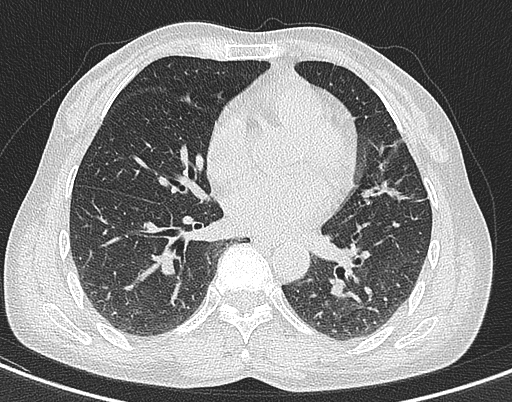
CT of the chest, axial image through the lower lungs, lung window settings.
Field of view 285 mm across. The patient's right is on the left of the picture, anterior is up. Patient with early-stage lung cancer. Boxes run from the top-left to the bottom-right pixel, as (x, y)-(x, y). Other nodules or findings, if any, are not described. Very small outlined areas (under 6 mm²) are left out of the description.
On this image: This slice shows a nodule within the lower left lung, with aerated lung around it, about 14 x 6 mm. The tumor is larger on the slices above. Its bounding box is (387, 192)-(410, 201).